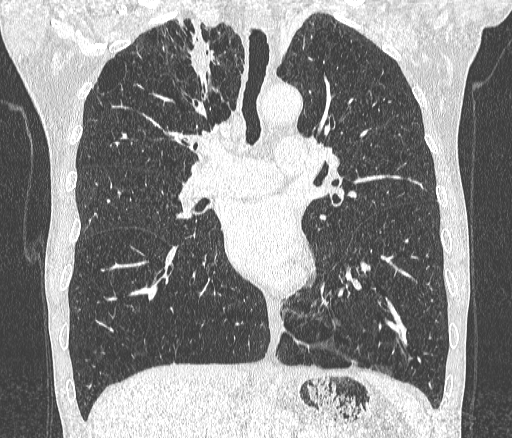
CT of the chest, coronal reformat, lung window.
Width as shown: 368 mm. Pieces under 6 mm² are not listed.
{"findings": "A solid nodule is seen in the upper right lung; it measures about 3.0 x 2.1 cm here.", "impression": "Concerning for primary lung cancer."}